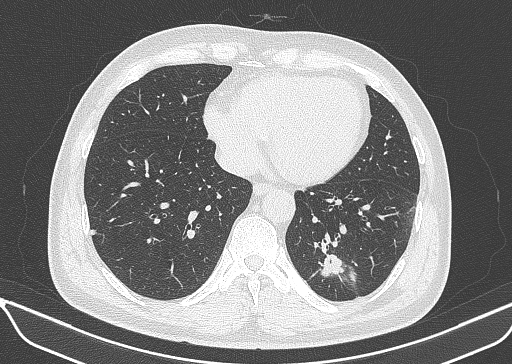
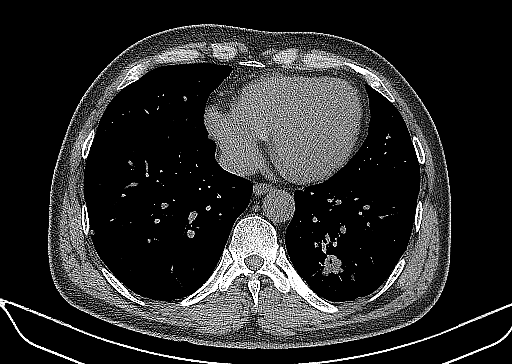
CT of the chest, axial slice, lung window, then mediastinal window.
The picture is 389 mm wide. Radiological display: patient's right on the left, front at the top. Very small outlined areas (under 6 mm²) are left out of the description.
- Findings: A nodule is seen within the lower left lung, with aerated lung around it, posteriorly; it measures about 20 by 20 mm here.
- Impression: Primary lung cancer should be considered.